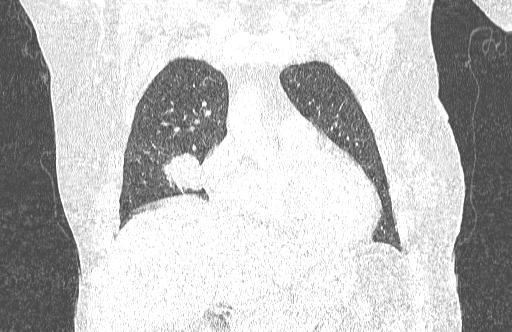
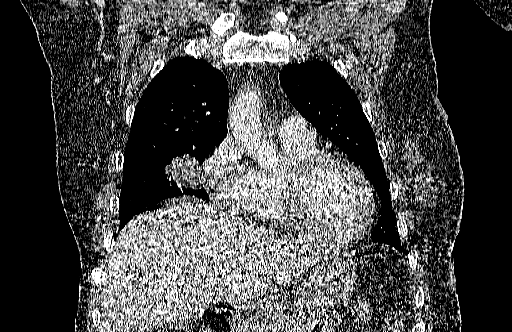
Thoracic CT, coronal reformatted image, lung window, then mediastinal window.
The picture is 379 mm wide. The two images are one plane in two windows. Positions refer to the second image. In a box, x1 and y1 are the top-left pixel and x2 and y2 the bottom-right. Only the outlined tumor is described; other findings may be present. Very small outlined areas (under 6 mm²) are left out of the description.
On this image: There is a solid mass in the right lung, measuring about 35 x 30 mm on this plane. It has a median attenuation of about 30 HU. It lies within x1=164 y1=151 x2=201 y2=192.
IMPRESSION: Concerning for primary lung cancer.